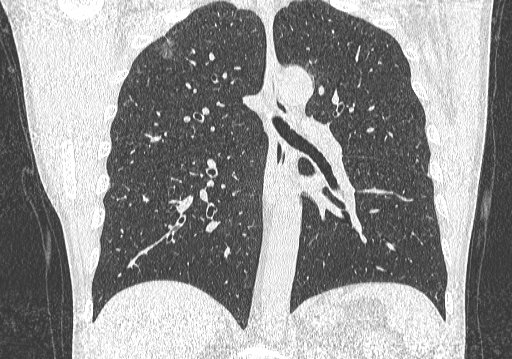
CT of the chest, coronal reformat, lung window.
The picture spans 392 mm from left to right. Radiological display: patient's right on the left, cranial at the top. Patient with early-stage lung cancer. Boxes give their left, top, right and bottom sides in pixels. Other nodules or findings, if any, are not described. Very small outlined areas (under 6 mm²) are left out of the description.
There is a nodule in the upper right lung, surrounded by aerated lung, measuring about 20 x 12 mm on this plane. Location on the image: left=161, top=35, right=176, bottom=59. In keeping with the known early-stage lung cancer.